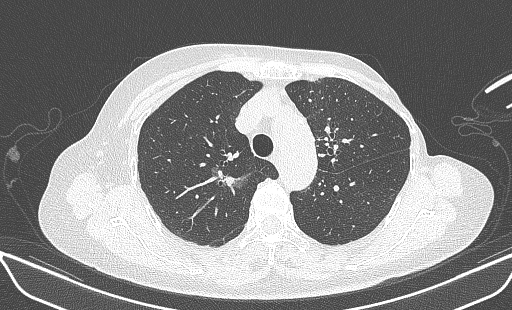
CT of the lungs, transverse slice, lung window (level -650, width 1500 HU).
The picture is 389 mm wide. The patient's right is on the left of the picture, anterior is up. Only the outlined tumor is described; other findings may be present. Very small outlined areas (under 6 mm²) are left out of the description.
Mass in the right lung, about 31 by 13 mm in this plane. Concerning for primary lung cancer.